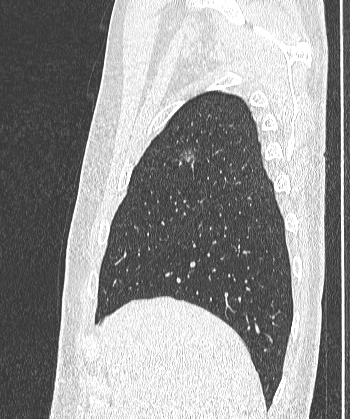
Thoracic CT, sagittal reformatted image through the right lung, lung window.
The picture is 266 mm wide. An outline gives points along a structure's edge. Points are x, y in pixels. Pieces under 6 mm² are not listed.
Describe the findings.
Nodule within the mid right lung, with aerated lung around it, about 12 by 10 mm in this plane. Suspicious for primary lung cancer.
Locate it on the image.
Its outline runs through (187, 149) (190, 149) (192, 153) (192, 158) (190, 162) (180, 160) (179, 158) (179, 155) (182, 153) (185, 153).